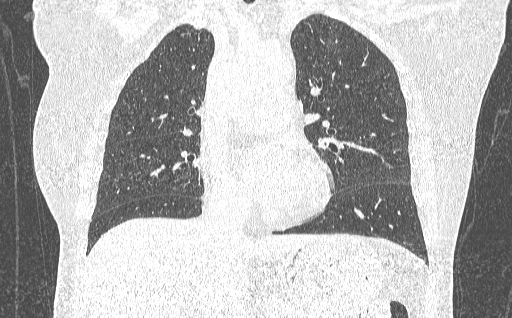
CT of the chest, coronal reformatted image, lung window.
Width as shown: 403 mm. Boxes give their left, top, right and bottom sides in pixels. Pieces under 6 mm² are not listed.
This plane shows a nodule in the upper left lung, surrounded by aerated lung, about 1.4 x 1.0 cm. This plane passes near the tumor's edge. Its bounding box is left=325, top=36, right=341, bottom=46.